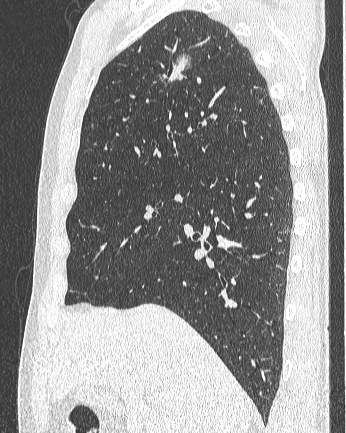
CT of the lungs, sagittal reconstruction through the right lung, lung window (level -600, width 1500 HU).
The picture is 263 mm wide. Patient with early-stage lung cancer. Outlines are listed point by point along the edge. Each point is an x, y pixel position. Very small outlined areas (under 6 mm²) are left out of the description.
A nodule is seen within the upper right lung, with aerated lung around it; it measures about 29 by 17 mm here. Its outline runs through 177,53 186,53 187,56 191,58 192,67 191,69 185,70 185,74 182,79 178,79 175,83 164,83 161,79 161,74 165,74 166,69 173,65 173,59 176,58. In keeping with the known early-stage lung cancer.